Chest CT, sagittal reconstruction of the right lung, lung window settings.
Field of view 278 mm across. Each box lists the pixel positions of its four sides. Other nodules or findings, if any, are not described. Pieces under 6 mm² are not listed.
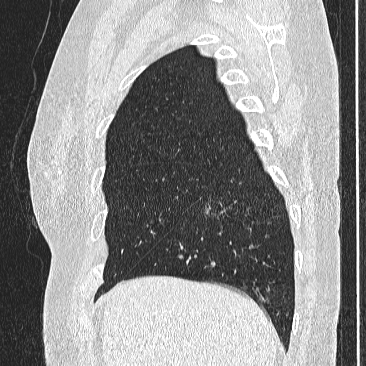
Nodule in the right lung, surrounded by aerated lung, about 1.4 x 1.0 cm in this plane. Location on the image: left=203, top=200, right=214, bottom=217. Primary lung cancer should be considered.